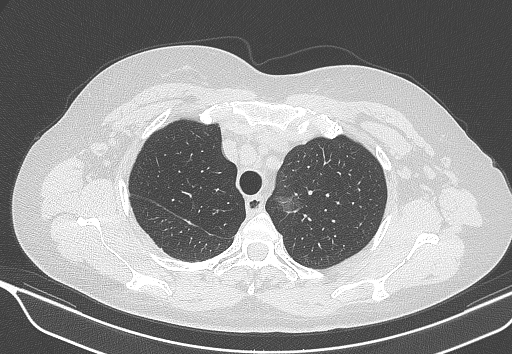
CT of the chest, axial slice, lung window settings.
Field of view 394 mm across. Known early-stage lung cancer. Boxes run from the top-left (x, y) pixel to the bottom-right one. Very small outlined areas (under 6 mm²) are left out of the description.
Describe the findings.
A nodule is seen in the upper left lung; it measures about 1.9 x 1.4 cm here. In keeping with the known early-stage lung cancer.
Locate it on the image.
Its bounding box is (275, 196) to (298, 212).